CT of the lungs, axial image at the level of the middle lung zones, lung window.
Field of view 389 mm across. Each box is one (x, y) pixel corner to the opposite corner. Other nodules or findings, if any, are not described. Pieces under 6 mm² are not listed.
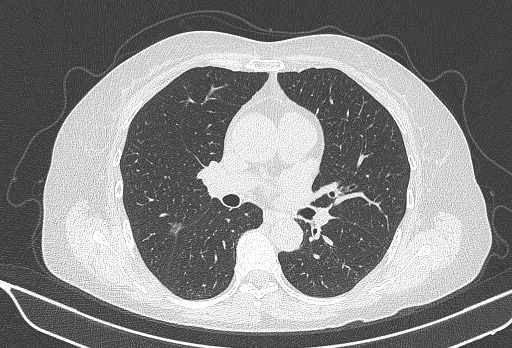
FINDINGS: A ground-glass nodule is seen in the mid right lung, surrounded by aerated lung; it measures about 14 x 12 mm here. Position: (170, 221) to (184, 238).
Summary: Suspicious for primary lung cancer.